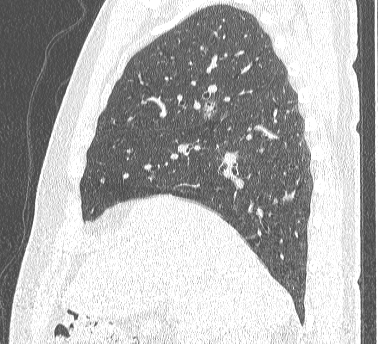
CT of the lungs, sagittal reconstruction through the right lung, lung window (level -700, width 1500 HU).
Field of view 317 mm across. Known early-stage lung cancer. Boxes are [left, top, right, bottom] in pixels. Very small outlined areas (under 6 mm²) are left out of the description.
- Findings: A nodule is seen within the right lung, with aerated lung around it; it measures about 20 by 16 mm here.
- Position: Its bounding box is [200, 99, 217, 121].
- Impression: This is the known early-stage lung cancer.